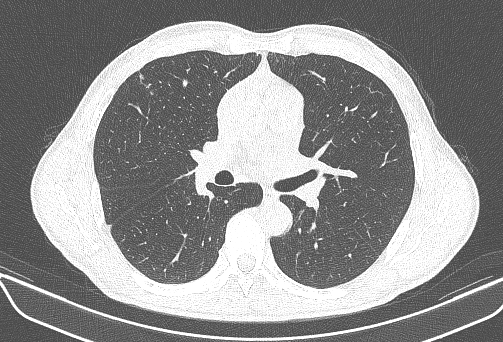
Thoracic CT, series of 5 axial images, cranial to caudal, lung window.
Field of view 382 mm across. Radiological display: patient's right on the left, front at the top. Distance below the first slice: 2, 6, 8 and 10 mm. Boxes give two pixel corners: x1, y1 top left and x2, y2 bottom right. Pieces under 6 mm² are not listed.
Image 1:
The outlined tumor is cut in two separate parts on this slice. The tumor lies in the mid right lung, surrounded by aerated lung, anteriorly. Part 1 measures about 12 x 6 mm. Part 2 measures about 5 by 5 mm. This slice lies near the upper end of the tumor. Part 1. Location on the image: x1=141 y1=75 x2=150 y2=88. Part 2. Location on the image: x1=150 y1=89 x2=155 y2=94.
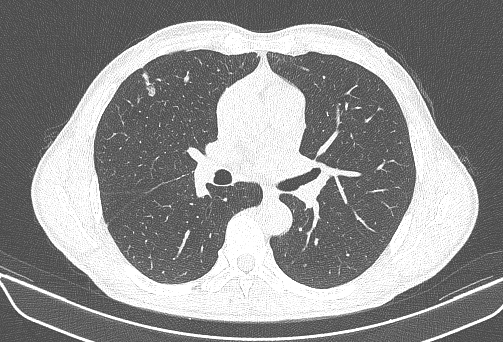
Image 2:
Nodule in the mid right lung, surrounded by aerated lung, toward the front, about 2.2 x 1.7 cm in this plane.
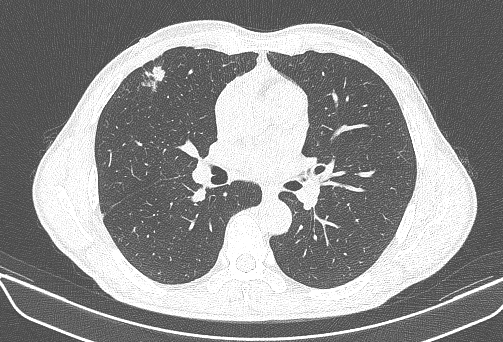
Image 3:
It measures about 23 x 18 mm on this slice.
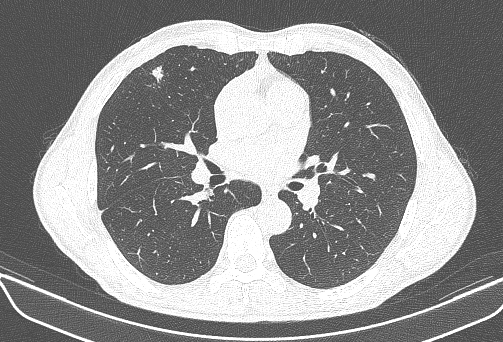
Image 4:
The nodule measures about 2.0 x 1.6 cm here.
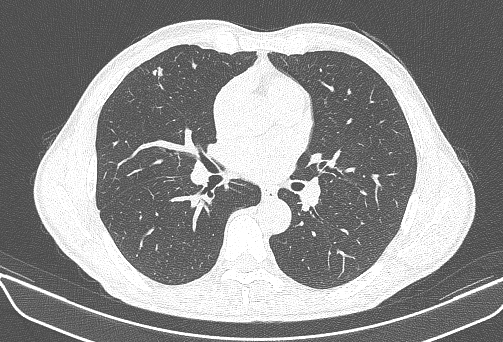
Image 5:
At this level it is about 15 x 9 mm. The tumor is larger on the slices above.
Summary: The nodule measures 23 by 18 mm at its widest and spans 14 mm craniocaudally. Concerning for primary lung cancer.